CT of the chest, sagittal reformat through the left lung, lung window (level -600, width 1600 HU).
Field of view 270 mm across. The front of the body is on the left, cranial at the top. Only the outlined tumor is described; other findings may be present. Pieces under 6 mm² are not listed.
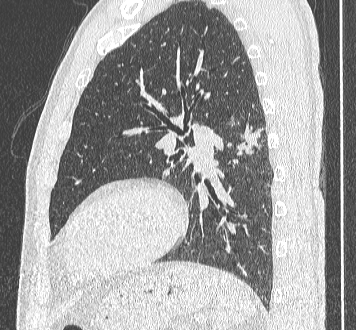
There is a solid nodule in the mid left lung, surrounded by aerated lung, toward the back, measuring about 22 by 17 mm on this plane. Suspicious for primary lung cancer.